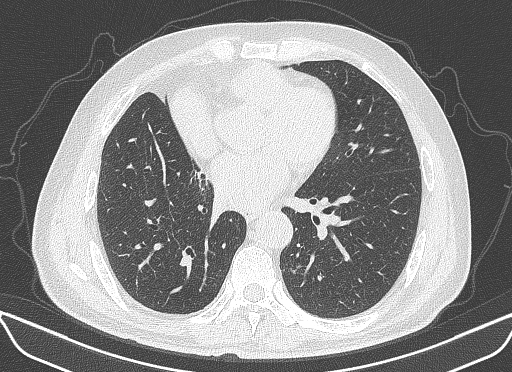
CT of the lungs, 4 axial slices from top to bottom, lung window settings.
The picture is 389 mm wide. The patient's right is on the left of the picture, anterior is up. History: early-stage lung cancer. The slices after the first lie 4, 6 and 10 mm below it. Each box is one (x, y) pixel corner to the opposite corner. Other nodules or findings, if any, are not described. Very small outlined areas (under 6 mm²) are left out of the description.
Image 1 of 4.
There is a nodule within the left lung, posteriorly, measuring about 11 by 9 mm on this slice. The tumor is larger on the slices below. It lies within (288, 266) to (300, 275).
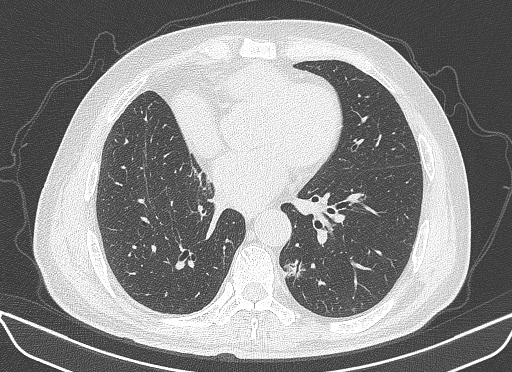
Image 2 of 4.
A nodule is seen within the lower left lung, posteriorly; it measures about 1.8 x 1.4 cm here.
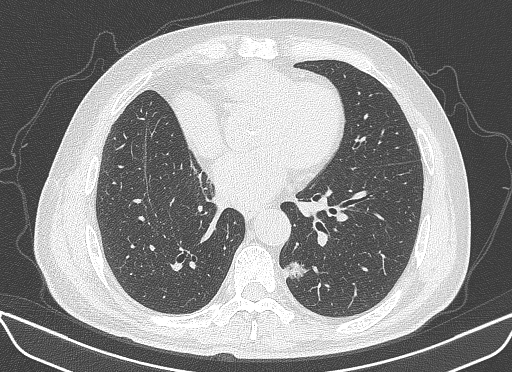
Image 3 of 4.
At this level it is about 1.7 x 1.4 cm.
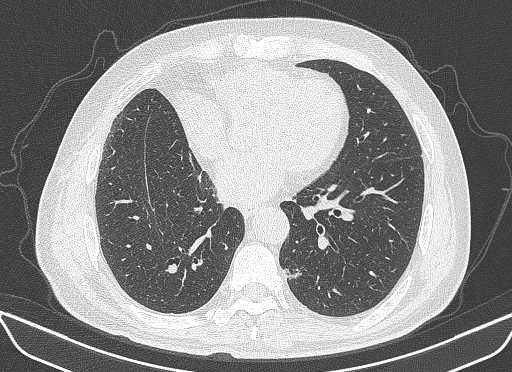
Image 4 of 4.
The nodule measures about 1.4 x 1.1 cm here. Position: (286, 268) to (302, 280).
Summary: Nodule measuring 18 x 14 mm on its widest slice and 14 mm from top to bottom, volume about 1.7 mL. In keeping with the known early-stage lung cancer.